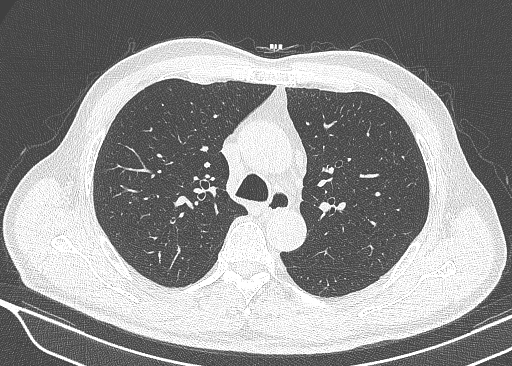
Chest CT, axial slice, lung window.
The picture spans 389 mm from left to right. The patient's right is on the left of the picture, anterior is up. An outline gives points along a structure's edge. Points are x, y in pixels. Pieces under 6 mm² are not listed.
Nodule within the right lung, with aerated lung around it, about 12 by 8 mm in this plane. Its edge follows 131,191 133,191 138,198 132,205 129,203 130,201 129,193. Suspicious for primary lung cancer.